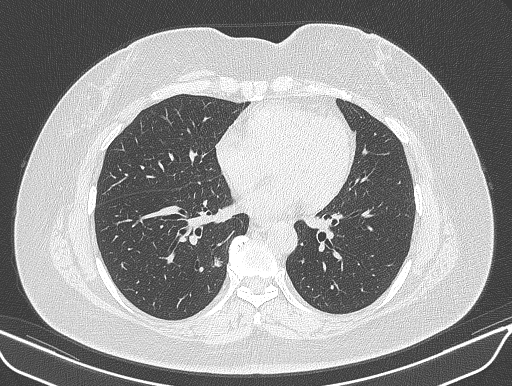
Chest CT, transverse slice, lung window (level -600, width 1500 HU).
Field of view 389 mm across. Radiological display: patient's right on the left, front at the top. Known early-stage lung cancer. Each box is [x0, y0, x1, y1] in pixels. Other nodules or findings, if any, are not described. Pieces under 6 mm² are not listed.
A nodule is seen within the right lung, posteriorly; it measures about 12 by 9 mm here. This slice lies near the lower end of the tumor. Its bounding box is [212, 256, 223, 270].